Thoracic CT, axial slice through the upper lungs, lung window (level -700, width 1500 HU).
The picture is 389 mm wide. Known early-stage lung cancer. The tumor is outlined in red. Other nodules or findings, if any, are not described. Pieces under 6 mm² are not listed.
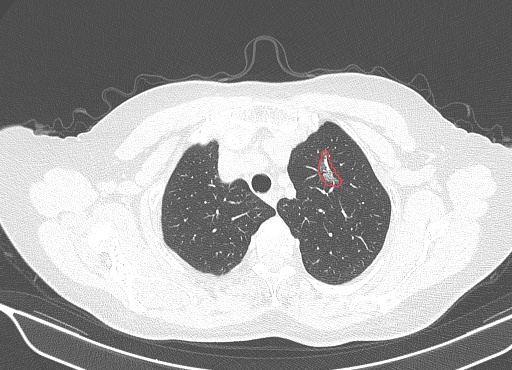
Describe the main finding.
This slice shows a nodule within the upper left lung, with aerated lung around it, about 2.8 x 1.3 cm. In keeping with the known early-stage lung cancer.